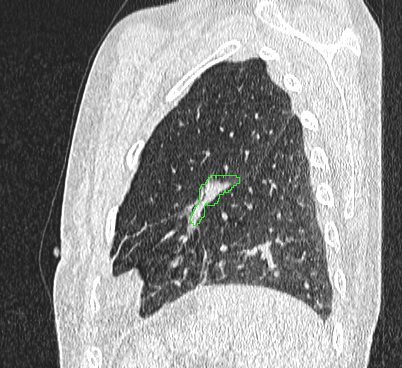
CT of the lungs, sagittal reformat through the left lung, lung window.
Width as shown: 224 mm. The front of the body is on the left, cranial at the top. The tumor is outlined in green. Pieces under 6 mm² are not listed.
- Findings: Solid nodule in the left lung, surrounded by aerated lung, about 36 x 14 mm in this plane.
- Impression: Suspicious for primary lung cancer.